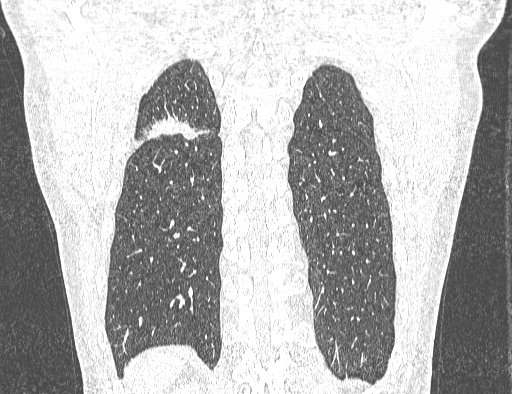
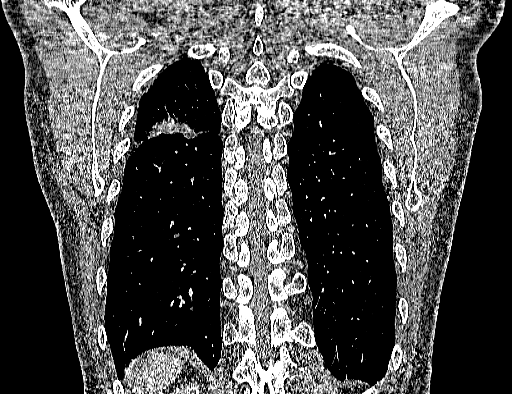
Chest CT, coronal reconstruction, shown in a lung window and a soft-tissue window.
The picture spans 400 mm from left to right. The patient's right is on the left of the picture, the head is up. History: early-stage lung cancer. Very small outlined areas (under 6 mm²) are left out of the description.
This plane shows a solid mass within the right lung, with aerated lung around it, about 42 by 22 mm. It has a median attenuation of about 20 HU. In keeping with the known early-stage lung cancer.